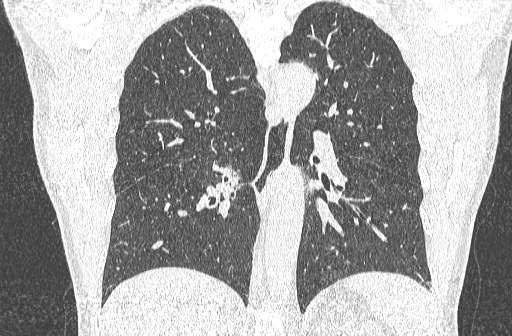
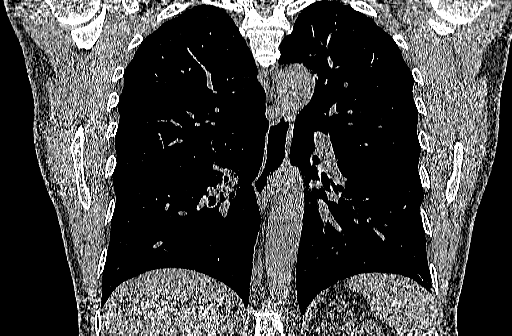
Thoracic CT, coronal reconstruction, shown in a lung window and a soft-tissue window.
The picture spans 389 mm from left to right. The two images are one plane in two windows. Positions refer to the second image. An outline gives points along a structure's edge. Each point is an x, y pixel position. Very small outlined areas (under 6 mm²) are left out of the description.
Two separate areas of tumor are outlined on this plane. The tumor lies in the right lung. Part 1 measures about 26 by 17 mm. Part 2 measures about 5 x 3 mm. Part 1. Its outline runs through (224, 167) (229, 167) (230, 170) (238, 171) (239, 173) (238, 175) (239, 187) (236, 191) (237, 196) (234, 199) (232, 198) (227, 199) (224, 196) (224, 193) (227, 192) (227, 187) (229, 183) (229, 179) (226, 177) (223, 171). Part 2. Outline: (224, 180) (226, 182) (225, 185) (224, 185). Primary lung cancer should be considered.